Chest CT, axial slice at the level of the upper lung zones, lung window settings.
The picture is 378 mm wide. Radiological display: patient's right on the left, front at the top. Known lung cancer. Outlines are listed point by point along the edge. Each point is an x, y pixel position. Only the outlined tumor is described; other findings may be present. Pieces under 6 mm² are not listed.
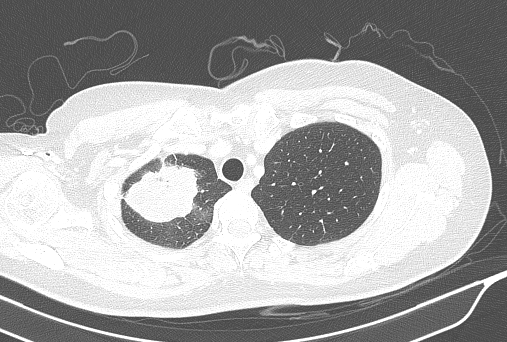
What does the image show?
A solid mass is seen in the upper right lung, surrounded by aerated lung; it measures about 59 by 44 mm here. In keeping with the known lung cancer.
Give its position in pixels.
Its edge follows 170,162 180,165 183,168 193,167 197,171 196,189 192,208 186,217 180,219 175,218 167,222 145,219 140,214 135,213 127,204 124,197 125,192 134,182 140,181 142,174 150,170 154,172 159,166.